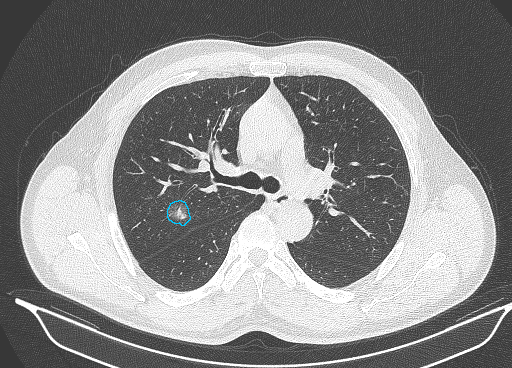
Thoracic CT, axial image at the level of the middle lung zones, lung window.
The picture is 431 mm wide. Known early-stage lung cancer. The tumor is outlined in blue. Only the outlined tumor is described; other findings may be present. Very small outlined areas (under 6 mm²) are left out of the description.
A nodule is seen within the mid right lung, with aerated lung around it; it measures about 20 x 18 mm here. This is the known early-stage lung cancer.